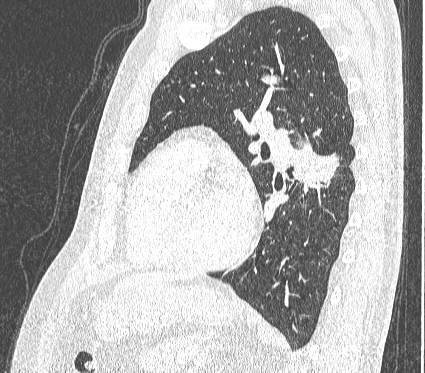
Chest CT, sagittal reformatted image through the left lung, lung window settings.
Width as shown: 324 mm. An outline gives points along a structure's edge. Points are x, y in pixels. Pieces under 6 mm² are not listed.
A solid mass is seen in the mid left lung, toward the back; it measures about 3.7 x 3.0 cm here. Outline: 304,154 314,155 315,154 316,155 332,154 340,161 339,166 336,168 335,174 331,177 330,183 328,183 325,187 318,185 315,188 309,189 307,185 301,184 294,175 295,171 294,160 298,156. Suspicious for primary lung cancer.